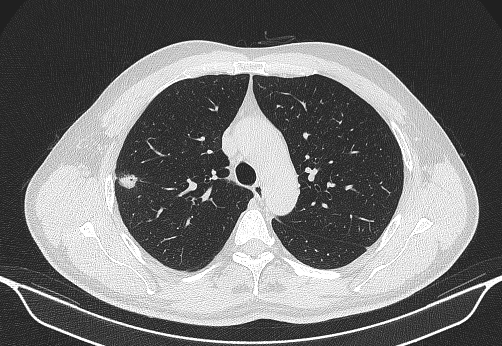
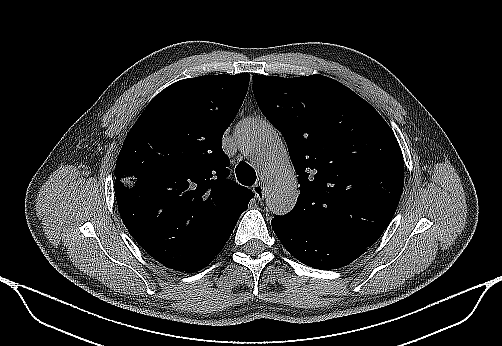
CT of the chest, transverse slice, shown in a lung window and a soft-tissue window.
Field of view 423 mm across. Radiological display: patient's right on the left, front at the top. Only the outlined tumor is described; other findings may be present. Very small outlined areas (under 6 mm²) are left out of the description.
Description: Solid nodule in the right lung, surrounded by aerated lung, about 18 x 13 mm in this plane.
Summary: Concerning for primary lung cancer.